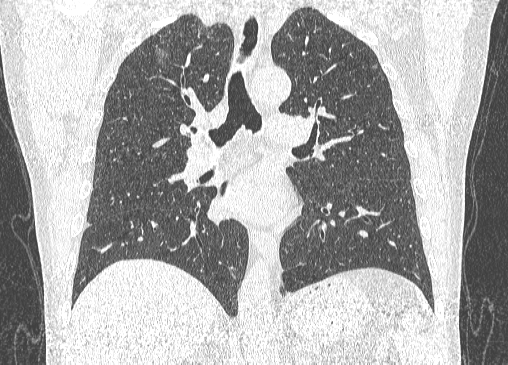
CT of the chest, coronal reformatted image, lung window.
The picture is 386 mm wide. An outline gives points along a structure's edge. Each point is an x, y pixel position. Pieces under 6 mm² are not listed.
This plane shows a lesion in the upper right lung, surrounded by aerated lung, about 11 x 8 mm. Only the margin of the tumor lies in this plane. Its edge follows (158, 50) (166, 50) (166, 56) (163, 56) (161, 58) (161, 62) (157, 58).